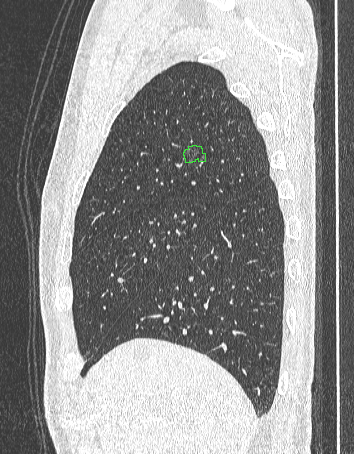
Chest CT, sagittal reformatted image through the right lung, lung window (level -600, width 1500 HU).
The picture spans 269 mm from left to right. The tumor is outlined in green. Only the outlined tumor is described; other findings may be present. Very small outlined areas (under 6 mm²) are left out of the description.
Nodule in the mid right lung, surrounded by aerated lung, about 1.7 x 1.4 cm in this plane. Primary lung cancer should be considered.